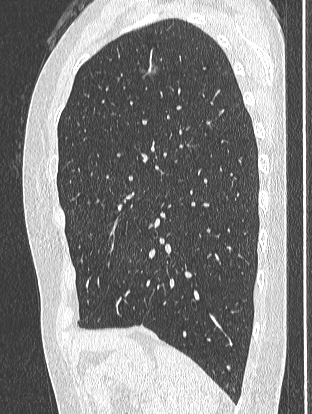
Thoracic CT, sagittal reformat of the left lung, lung window (level -600, width 1500 HU).
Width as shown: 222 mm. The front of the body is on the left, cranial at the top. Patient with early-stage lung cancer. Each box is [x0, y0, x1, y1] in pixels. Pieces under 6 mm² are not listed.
Findings: Nodule in the upper left lung, surrounded by aerated lung, about 13 by 10 mm in this plane. Location on the image: [141, 63, 157, 76].
IMPRESSION: This is the known early-stage lung cancer.